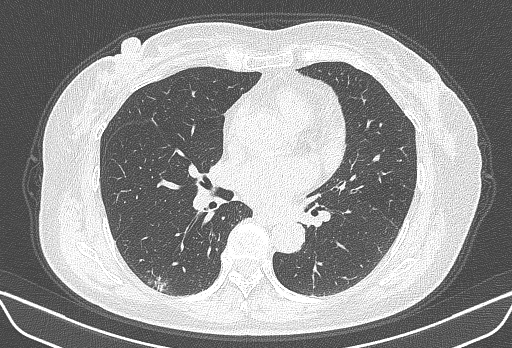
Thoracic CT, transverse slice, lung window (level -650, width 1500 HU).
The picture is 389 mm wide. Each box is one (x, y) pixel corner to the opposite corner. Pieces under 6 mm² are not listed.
Description: There is a nodule in the mid right lung, toward the back, measuring about 1.5 x 1.1 cm on this slice. It lies within (150, 277) to (168, 291).
Impression: Concerning for primary lung cancer.